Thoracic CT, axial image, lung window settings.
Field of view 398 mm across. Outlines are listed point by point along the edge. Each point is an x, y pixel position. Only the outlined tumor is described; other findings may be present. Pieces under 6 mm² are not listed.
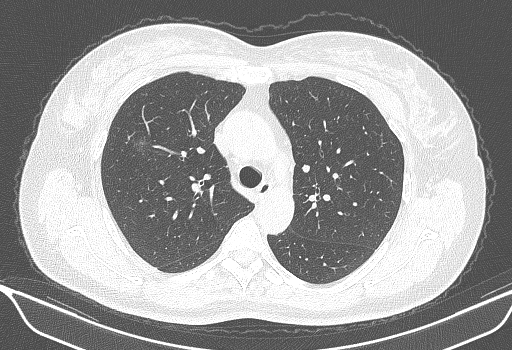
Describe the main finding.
This slice shows a nodule in the right lung, surrounded by aerated lung, about 18 by 13 mm. Concerning for primary lung cancer.
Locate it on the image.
Outline: 133,137 149,139 151,141 150,150 145,154 141,153 131,144 131,140.